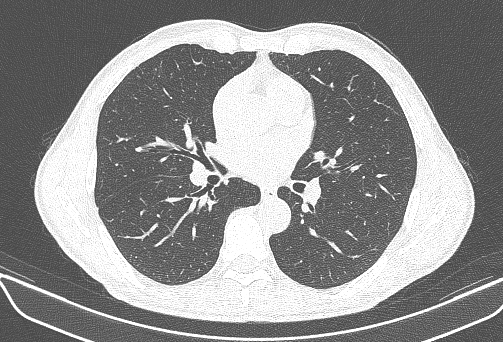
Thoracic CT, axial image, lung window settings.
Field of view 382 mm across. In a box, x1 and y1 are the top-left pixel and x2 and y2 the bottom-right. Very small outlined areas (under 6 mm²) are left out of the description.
- Findings: A nodule is seen within the mid right lung, with aerated lung around it, anteriorly; it measures about 6 by 5 mm here. The tumor is larger on the slices above.
- Position: x1=155 y1=69 x2=161 y2=76.